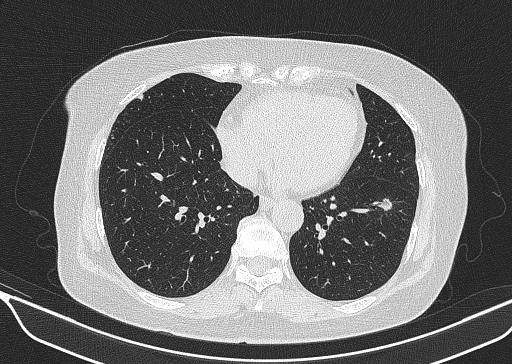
CT of the chest, axial slice at the level of the lower lung zones, lung window settings.
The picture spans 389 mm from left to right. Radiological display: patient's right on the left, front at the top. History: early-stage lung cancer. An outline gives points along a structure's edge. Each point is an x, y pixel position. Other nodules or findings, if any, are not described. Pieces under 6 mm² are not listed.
{"findings": "There is a solid nodule in the lower left lung, surrounded by aerated lung, measuring about 11 x 9 mm on this slice.", "position": "Its edge follows (384, 198) (387, 198) (391, 200) (392, 202) (391, 204) (392, 205) (390, 208) (386, 211) (381, 206) (381, 203).", "impression": "This is the known early-stage lung cancer."}